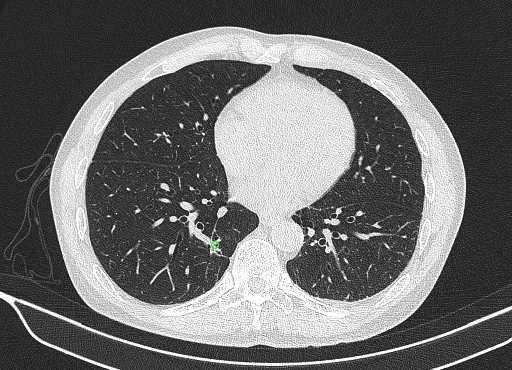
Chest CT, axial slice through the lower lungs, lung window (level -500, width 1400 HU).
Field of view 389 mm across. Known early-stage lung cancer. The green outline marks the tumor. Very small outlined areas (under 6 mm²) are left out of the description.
There is a nodule within the lower right lung, toward the back, measuring about 5 x 5 mm on this slice. This slice lies near the upper end of the tumor.